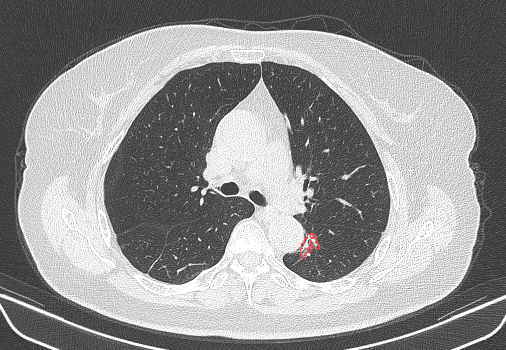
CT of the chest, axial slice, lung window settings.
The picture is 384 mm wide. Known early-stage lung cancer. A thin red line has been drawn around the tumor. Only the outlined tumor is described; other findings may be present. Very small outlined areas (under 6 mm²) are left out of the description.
A nodule is seen within the left lung, posteriorly; it measures about 20 x 13 mm here. In keeping with the known early-stage lung cancer.